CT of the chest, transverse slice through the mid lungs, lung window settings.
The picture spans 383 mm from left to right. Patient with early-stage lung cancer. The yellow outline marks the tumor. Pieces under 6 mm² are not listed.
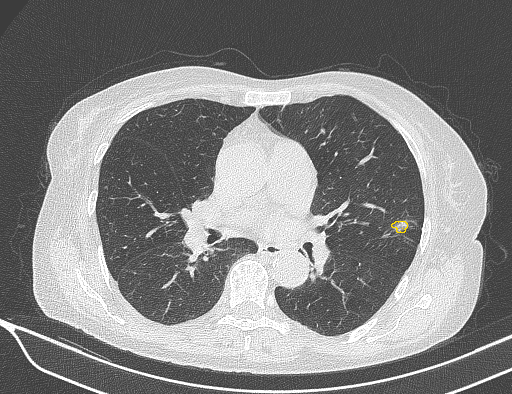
{"findings": "A nodule is seen in the mid left lung, surrounded by aerated lung; it measures about 11 by 8 mm here. The tumor is larger on the slices below."}